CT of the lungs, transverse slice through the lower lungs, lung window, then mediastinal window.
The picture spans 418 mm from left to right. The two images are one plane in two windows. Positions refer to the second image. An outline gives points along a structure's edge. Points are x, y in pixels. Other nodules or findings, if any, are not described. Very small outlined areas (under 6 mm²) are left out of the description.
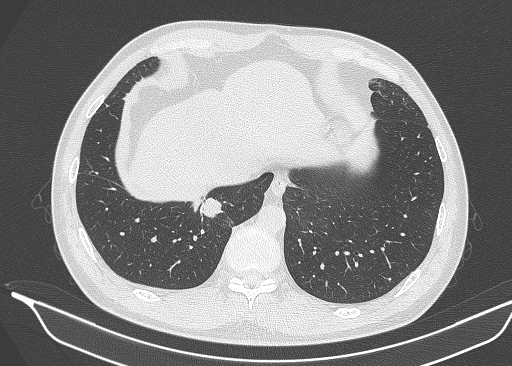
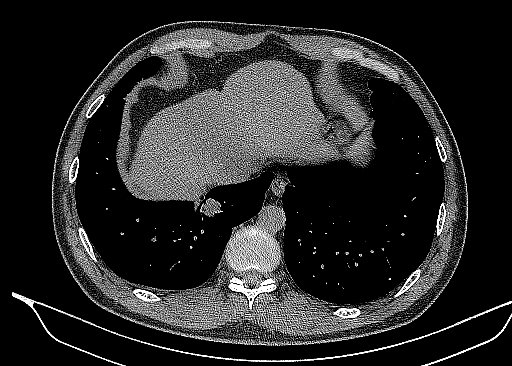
There is a solid lesion in the lower right lung, measuring about 2.6 x 1.8 cm on this slice. It has a median CT number of about 20 HU. Its outline runs through 208,197 215,198 222,208 220,209 217,216 211,218 206,216 204,217 200,213 195,212 192,209 193,202 196,201 199,203 204,201. Suspicious for primary lung cancer.